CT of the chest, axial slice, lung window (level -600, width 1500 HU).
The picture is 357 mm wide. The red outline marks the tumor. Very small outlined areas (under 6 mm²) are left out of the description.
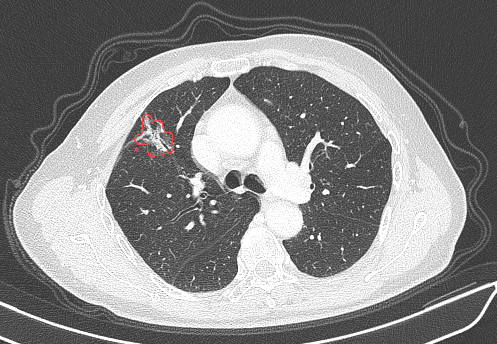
{"findings": "A mass is seen within the mid right lung, with aerated lung around it; it measures about 32 x 24 mm here.", "impression": "Primary lung cancer should be considered."}